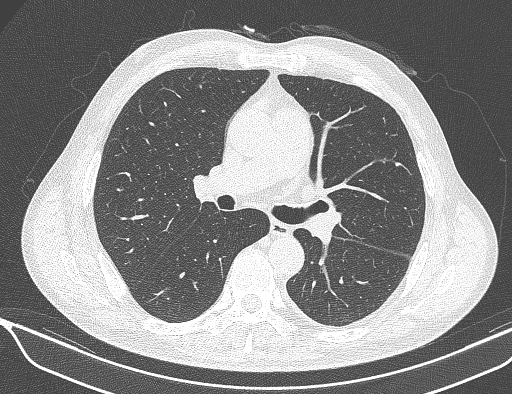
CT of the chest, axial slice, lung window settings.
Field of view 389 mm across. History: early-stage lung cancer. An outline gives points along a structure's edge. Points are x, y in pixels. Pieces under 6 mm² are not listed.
- Findings: This slice shows a nodule within the mid right lung, with aerated lung around it, posteriorly, about 15 x 9 mm. The tumor is larger on the slices below.
- Position: Its outline runs through (166, 286) (169, 288) (173, 287) (175, 290) (171, 292) (166, 298) (163, 297) (160, 299) (158, 296) (160, 294) (162, 295) (166, 291) (164, 289).